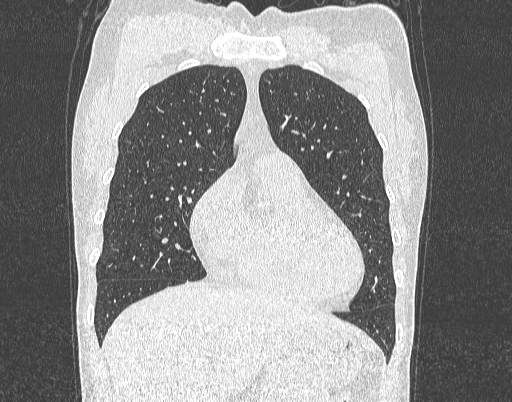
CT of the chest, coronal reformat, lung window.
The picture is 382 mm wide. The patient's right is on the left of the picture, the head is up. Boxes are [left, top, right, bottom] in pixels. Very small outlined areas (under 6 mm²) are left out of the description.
Nodule in the upper left lung, surrounded by aerated lung, about 6 x 5 mm in this plane. Only the margin of the tumor lies in this plane. Its bounding box is [306, 90, 311, 96].